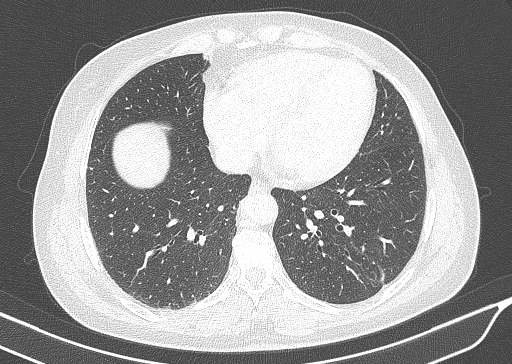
Thoracic CT, 4 axial slices from top to bottom, lung window.
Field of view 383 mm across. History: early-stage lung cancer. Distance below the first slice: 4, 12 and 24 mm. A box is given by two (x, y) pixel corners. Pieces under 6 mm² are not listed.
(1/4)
Lesion in the lower left lung, surrounded by aerated lung, posteriorly, about 14 by 10 mm in this plane. This slice lies near the upper end of the tumor. Location on the image: (348, 259)-(362, 274).
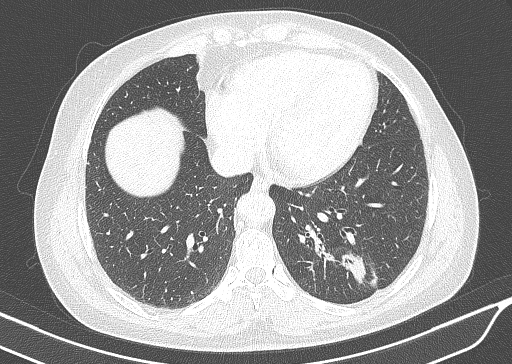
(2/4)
The lesion measures about 27 x 17 mm here. The tumor is larger on the slices below. It lies within (336, 254)-(364, 281).
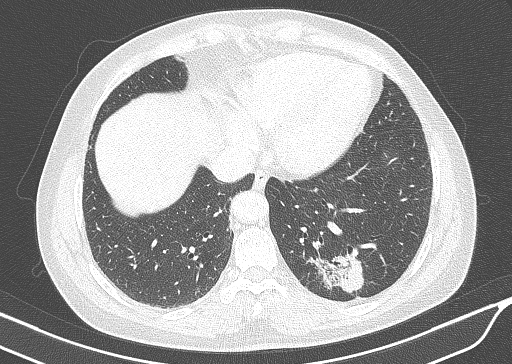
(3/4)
The mass measures about 4.3 x 3.4 cm here. It lies within (310, 250)-(364, 291).
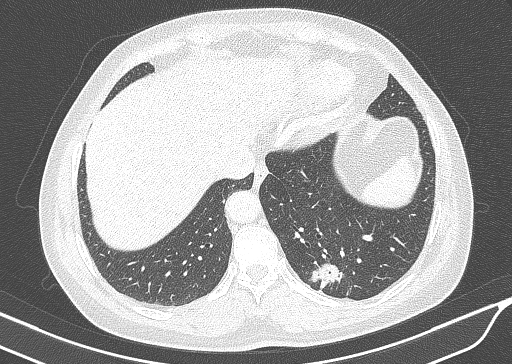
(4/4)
At this level it is about 27 by 20 mm. Location on the image: (311, 263)-(345, 288).
Impression: Mass measuring 43 by 34 mm on its widest slice and 29 mm from top to bottom, volume about 15 mL. In keeping with the known early-stage lung cancer.